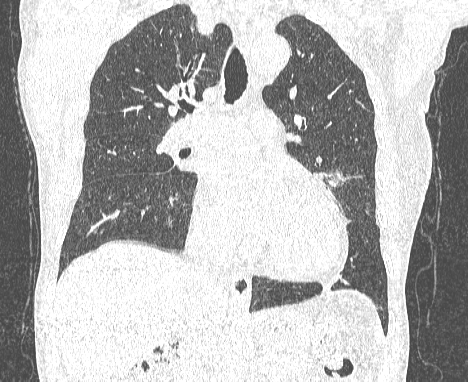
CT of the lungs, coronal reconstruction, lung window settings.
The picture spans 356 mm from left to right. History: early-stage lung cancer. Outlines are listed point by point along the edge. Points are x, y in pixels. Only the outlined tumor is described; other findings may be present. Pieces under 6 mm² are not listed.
FINDINGS: A nodule is seen in the mid left lung; it measures about 17 by 15 mm here. Outline: (330, 170) (340, 170) (345, 176) (347, 176) (347, 181) (344, 182) (342, 186) (331, 186) (331, 184) (327, 182) (327, 176) (329, 175).
IMPRESSION: This is the known early-stage lung cancer.